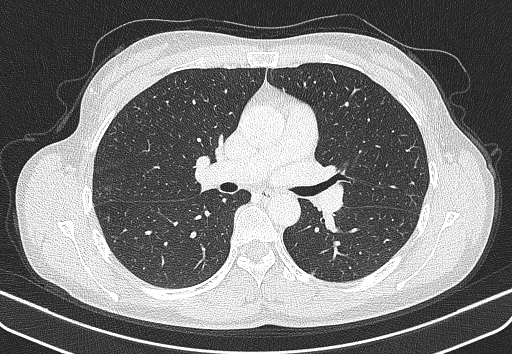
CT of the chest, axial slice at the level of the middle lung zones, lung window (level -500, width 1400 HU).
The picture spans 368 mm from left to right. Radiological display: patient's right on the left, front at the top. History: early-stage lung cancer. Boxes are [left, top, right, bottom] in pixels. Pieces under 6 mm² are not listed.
Description: There is a nodule within the mid right lung, with aerated lung around it, measuring about 8 by 6 mm on this slice. The tumor is larger on the slices above. Position: [107, 189, 117, 194].